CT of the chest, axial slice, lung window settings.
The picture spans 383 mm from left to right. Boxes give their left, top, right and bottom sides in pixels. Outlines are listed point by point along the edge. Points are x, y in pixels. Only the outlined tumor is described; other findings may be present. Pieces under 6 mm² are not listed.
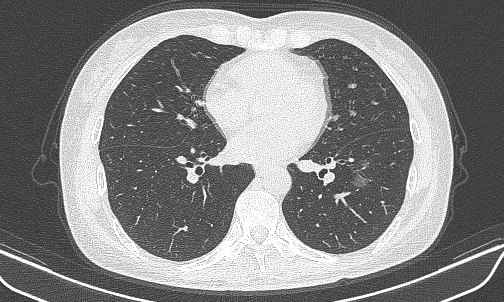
Findings: Two separate areas of tumor are outlined on this slice. The tumor lies within the left lung, with aerated lung around it. Part 1 measures about 1.2 x 1.1 cm. Part 2 measures about 5 by 5 mm. The tumor is larger on the slices below. Part 1. Outline: (359, 174) (362, 174) (364, 177) (366, 175) (369, 177) (370, 181) (365, 186) (363, 185) (359, 186) (356, 184) (356, 179). Part 2. Location on the image: left=364, top=160, right=369, bottom=165.